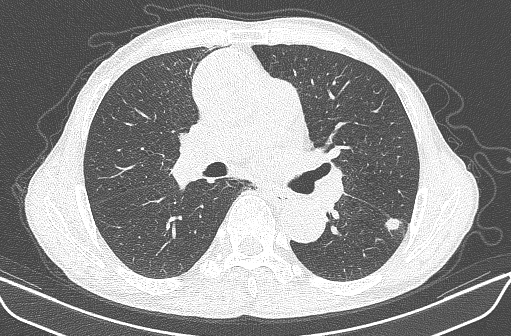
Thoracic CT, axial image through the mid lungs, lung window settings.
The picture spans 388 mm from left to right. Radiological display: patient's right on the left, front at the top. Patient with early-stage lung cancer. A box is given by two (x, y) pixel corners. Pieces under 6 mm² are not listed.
FINDINGS: There is a solid nodule within the mid left lung, with aerated lung around it, toward the back, measuring about 13 by 11 mm on this slice. It lies within (385, 217)-(400, 230).
Impression: In keeping with the known early-stage lung cancer.